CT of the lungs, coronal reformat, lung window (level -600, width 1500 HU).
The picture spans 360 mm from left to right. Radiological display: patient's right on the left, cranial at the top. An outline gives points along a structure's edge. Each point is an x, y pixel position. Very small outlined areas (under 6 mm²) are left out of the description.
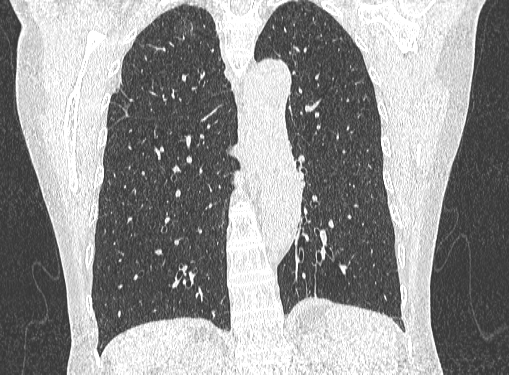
Nodule in the upper right lung, surrounded by aerated lung, about 14 x 12 mm in this plane. Its outline runs through 183,23 187,23 188,25 194,23 194,26 192,27 194,36 192,37 192,39 189,39 188,37 187,39 185,37 183,39 182,37 184,31. Primary lung cancer should be considered.